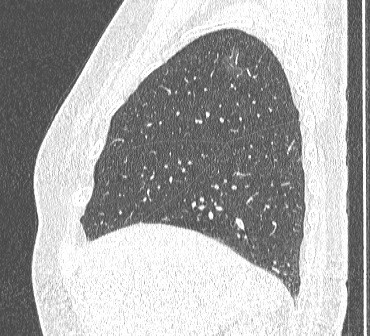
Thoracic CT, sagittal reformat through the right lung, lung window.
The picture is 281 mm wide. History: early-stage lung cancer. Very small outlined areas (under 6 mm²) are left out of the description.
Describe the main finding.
This plane shows a pure ground-glass nodule in the upper right lung, surrounded by aerated lung, about 2.4 x 2.1 cm. In keeping with the known early-stage lung cancer.